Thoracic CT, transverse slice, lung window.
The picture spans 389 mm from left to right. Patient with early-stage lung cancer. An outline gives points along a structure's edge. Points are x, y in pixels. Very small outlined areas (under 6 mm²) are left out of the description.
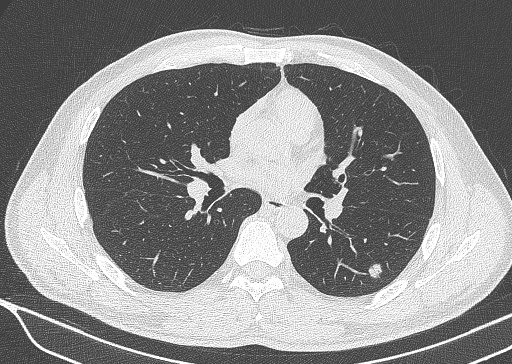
A solid nodule is seen in the mid left lung, surrounded by aerated lung, posteriorly; it measures about 1.3 x 1.0 cm here. Its outline runs through (374, 263) (380, 265) (381, 267) (382, 272) (380, 278) (378, 279) (371, 276) (369, 272) (369, 269). This is the known early-stage lung cancer.